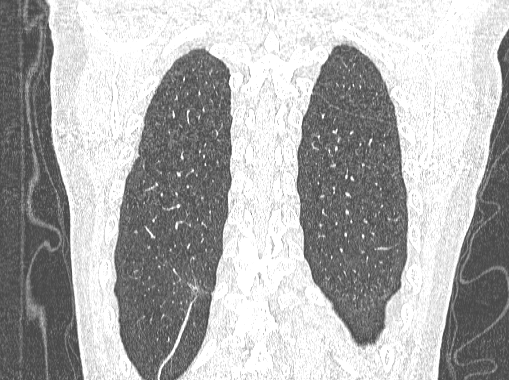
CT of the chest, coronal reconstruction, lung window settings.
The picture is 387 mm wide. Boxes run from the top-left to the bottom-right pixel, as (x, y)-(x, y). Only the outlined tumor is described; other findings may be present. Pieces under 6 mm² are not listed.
Findings: This plane shows a nodule within the lower right lung, with aerated lung around it, about 10 by 6 mm. This plane passes near the tumor's edge. It lies within (194, 284)-(200, 296).